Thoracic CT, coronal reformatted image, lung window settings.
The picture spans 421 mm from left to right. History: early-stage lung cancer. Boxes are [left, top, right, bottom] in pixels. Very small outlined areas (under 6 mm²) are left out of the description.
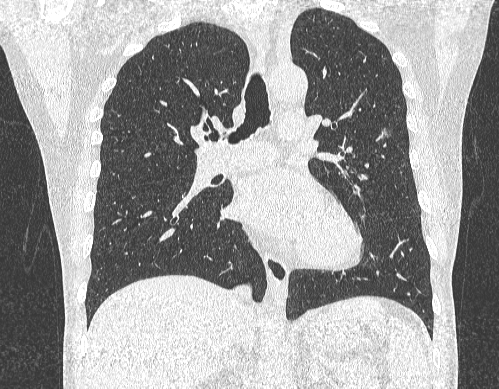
Description: There is a nodule within the left lung, with aerated lung around it, measuring about 14 by 12 mm on this plane. Position: [379, 127, 392, 140].
IMPRESSION: This is the known early-stage lung cancer.